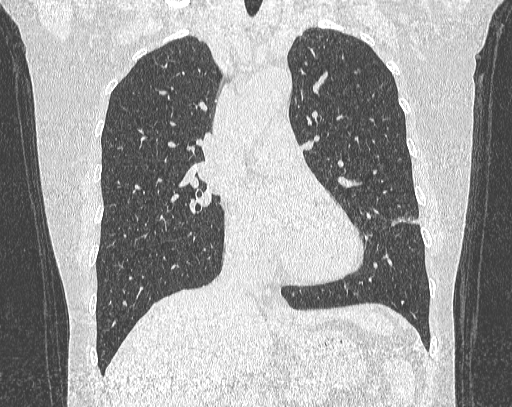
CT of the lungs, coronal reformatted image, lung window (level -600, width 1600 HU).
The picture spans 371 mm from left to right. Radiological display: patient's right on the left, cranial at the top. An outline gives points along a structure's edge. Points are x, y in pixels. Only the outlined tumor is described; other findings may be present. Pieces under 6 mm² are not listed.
Findings: There is a nodule in the left lung, surrounded by aerated lung, measuring about 17 x 12 mm on this plane. Outline: (399, 215) (412, 215) (413, 223) (400, 224) (397, 228) (394, 228) (392, 218) (393, 217) (396, 219).
Conclusion: Primary lung cancer should be considered.